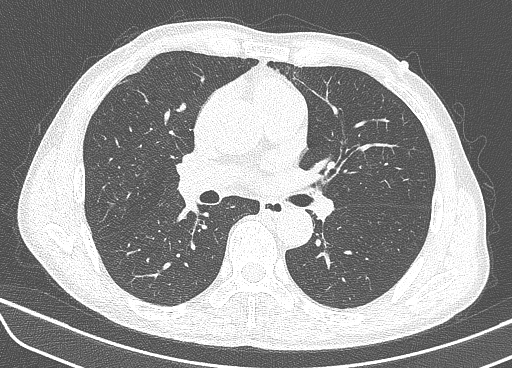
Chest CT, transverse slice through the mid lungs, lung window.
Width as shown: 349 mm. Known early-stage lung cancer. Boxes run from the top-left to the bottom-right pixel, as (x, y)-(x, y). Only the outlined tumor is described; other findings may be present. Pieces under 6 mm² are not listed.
FINDINGS: A nodule is seen within the mid left lung, with aerated lung around it; it measures about 7 x 6 mm here. This slice lies near the upper end of the tumor. Location on the image: (366, 160)-(374, 166).